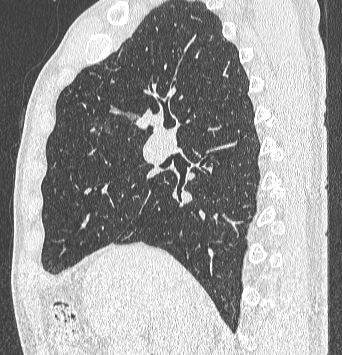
CT of the lungs, sagittal reformatted image of the right lung, lung window.
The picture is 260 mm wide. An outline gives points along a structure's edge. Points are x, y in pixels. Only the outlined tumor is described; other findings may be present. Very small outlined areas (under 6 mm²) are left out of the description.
- Findings: There is a nodule within the mid right lung, with aerated lung around it, toward the front, measuring about 21 x 16 mm on this plane.
- Position: 94,120 98,122 99,124 102,122 103,130 107,126 113,125 114,128 112,133 109,133 106,136 103,135 102,133 95,133 94,134 95,138 94,140 92,140 91,129 94,127 93,124.
- Impression: Primary lung cancer should be considered.